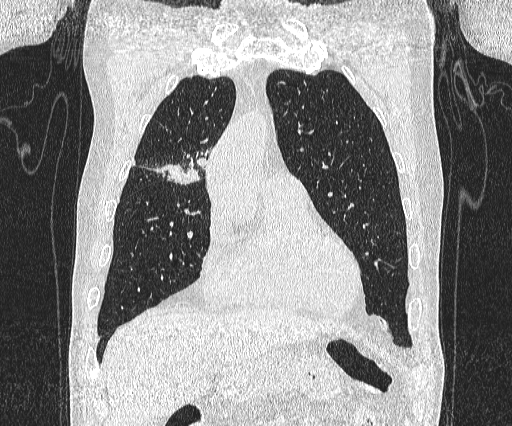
Thoracic CT, coronal reconstruction, lung window settings.
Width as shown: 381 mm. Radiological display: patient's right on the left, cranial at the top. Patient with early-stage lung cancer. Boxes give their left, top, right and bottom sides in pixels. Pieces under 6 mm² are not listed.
There is a lesion in the mid right lung, measuring about 20 by 14 mm on this plane. Only the margin of the tumor lies in this plane. Its bounding box is left=173, top=168, right=198, bottom=184.